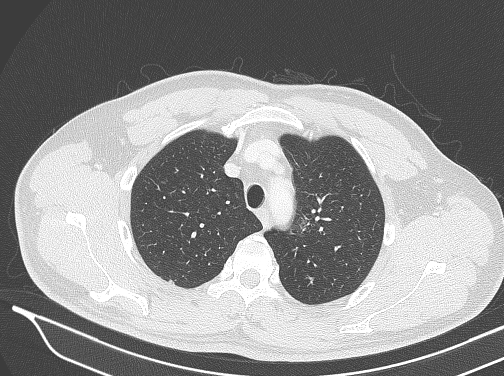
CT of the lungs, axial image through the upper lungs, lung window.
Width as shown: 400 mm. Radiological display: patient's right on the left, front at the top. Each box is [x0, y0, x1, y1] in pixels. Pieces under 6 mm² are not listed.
A lesion is seen in the upper left lung, surrounded by aerated lung; it measures about 14 by 8 mm here. The tumor is larger on the slices above. Location on the image: [299, 218, 309, 233].